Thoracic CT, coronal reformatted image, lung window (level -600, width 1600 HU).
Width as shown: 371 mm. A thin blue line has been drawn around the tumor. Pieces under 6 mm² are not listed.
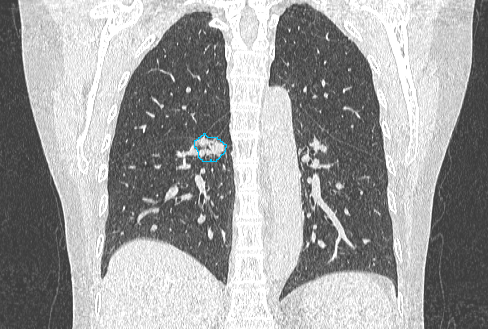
FINDINGS: Solid lesion within the mid right lung, about 24 x 20 mm in this plane.
IMPRESSION: Concerning for primary lung cancer.